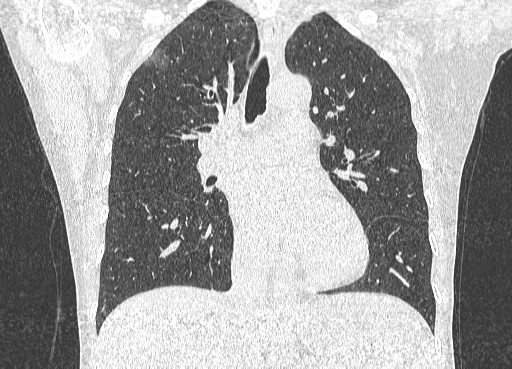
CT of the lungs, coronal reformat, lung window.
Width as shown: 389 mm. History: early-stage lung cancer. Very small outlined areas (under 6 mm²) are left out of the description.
On this image: A nodule is seen in the upper right lung; it measures about 19 x 17 mm here.
Summary: This is the known early-stage lung cancer.